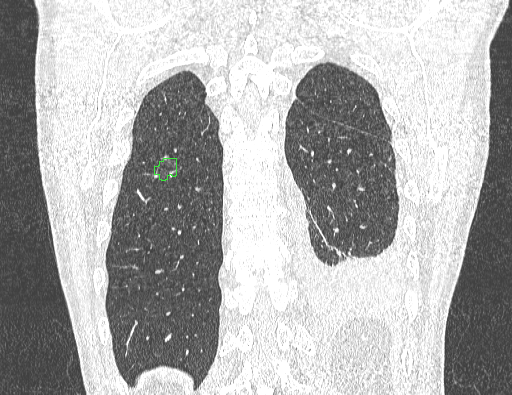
CT of the chest, coronal reconstruction, lung window.
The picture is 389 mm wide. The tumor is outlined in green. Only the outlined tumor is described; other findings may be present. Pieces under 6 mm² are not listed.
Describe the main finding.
This plane shows a ground-glass nodule in the mid right lung, surrounded by aerated lung, about 19 by 15 mm. Suspicious for primary lung cancer.